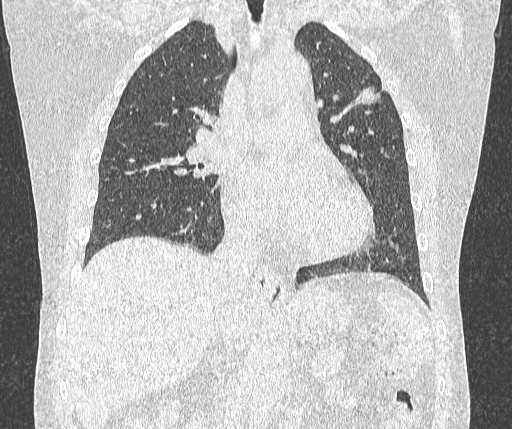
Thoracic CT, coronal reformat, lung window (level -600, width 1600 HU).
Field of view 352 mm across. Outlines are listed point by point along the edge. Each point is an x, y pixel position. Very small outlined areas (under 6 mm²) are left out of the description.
On this image: This plane shows a lesion within the upper left lung, with aerated lung around it, about 20 x 18 mm. Only the margin of the tumor lies in this plane. Its edge follows 368,83 375,84 376,91 379,92 381,95 380,101 372,105 371,107 367,107 366,105 361,104 358,101 354,101 353,99 354,93 360,92 363,84.